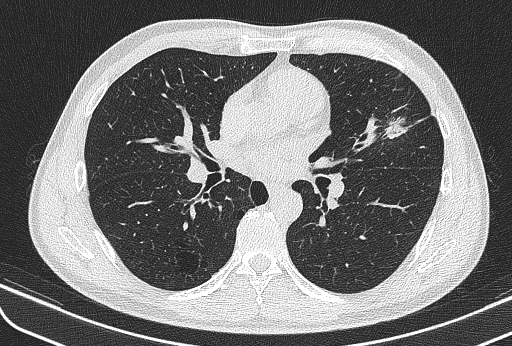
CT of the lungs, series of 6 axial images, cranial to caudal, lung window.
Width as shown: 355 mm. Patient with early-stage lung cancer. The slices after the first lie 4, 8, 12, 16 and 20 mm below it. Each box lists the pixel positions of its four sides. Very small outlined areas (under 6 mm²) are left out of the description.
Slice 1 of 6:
There is a lesion within the mid left lung, with aerated lung around it, measuring about 20 by 16 mm on this slice. Position: left=385, top=115, right=408, bottom=138.
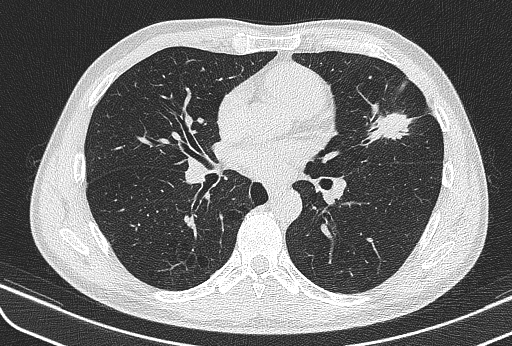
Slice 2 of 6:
It measures about 26 by 19 mm on this slice. Position: left=374, top=110, right=408, bottom=139.
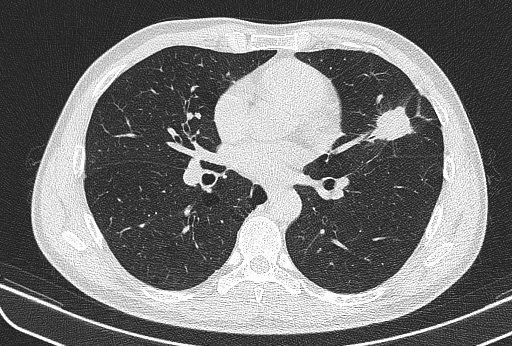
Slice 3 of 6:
The solid lesion measures about 28 x 23 mm here. Location on the image: left=374, top=106, right=411, bottom=139.
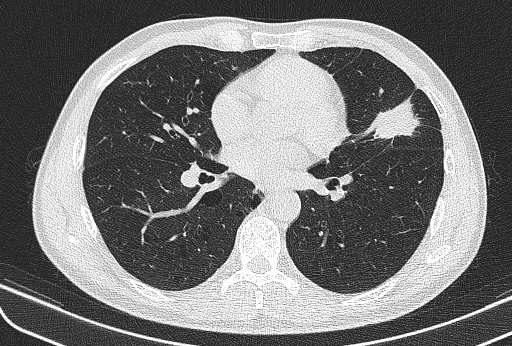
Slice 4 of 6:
It measures about 32 x 25 mm on this slice. It lies within left=374, top=102, right=415, bottom=138.
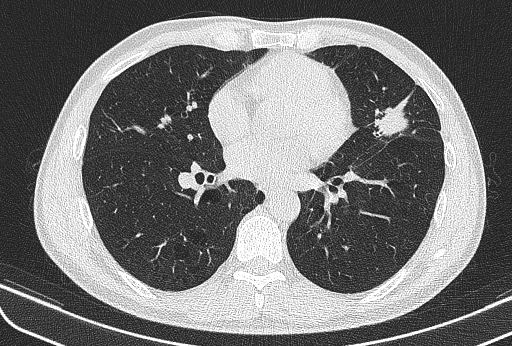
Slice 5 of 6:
At this level it is about 2.5 x 2.3 cm. Location on the image: left=376, top=106, right=409, bottom=136.
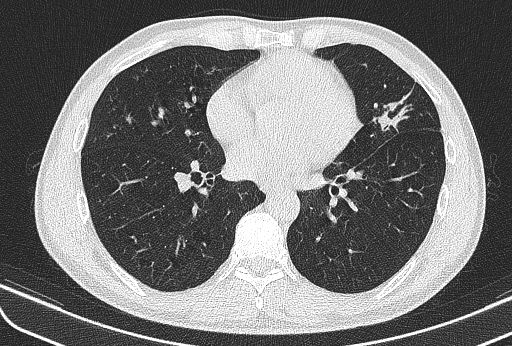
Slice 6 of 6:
Lesion within the mid left lung, about 10 x 8 mm in this plane. This slice lies near the lower end of the tumor. Its bounding box is left=379, top=117, right=392, bottom=126.
IMPRESSION: The solid mass measures 32 by 25 mm at its widest and spans 25 mm craniocaudally. In keeping with the known early-stage lung cancer.